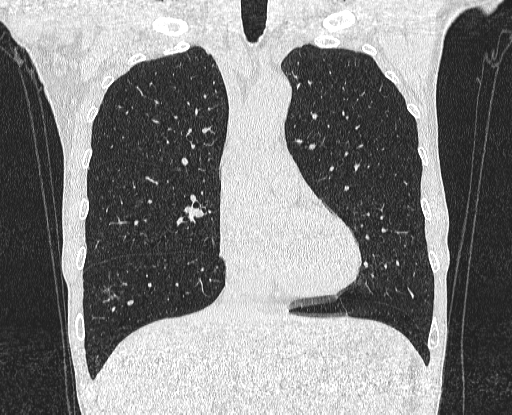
Thoracic CT, coronal reformat, lung window.
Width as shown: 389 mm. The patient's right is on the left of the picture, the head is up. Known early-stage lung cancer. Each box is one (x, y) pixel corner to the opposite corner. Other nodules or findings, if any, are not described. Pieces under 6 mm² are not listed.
On this image: Nodule within the lower right lung, with aerated lung around it, about 14 by 7 mm in this plane. Its bounding box is (106, 286) to (114, 302).
Conclusion: In keeping with the known early-stage lung cancer.